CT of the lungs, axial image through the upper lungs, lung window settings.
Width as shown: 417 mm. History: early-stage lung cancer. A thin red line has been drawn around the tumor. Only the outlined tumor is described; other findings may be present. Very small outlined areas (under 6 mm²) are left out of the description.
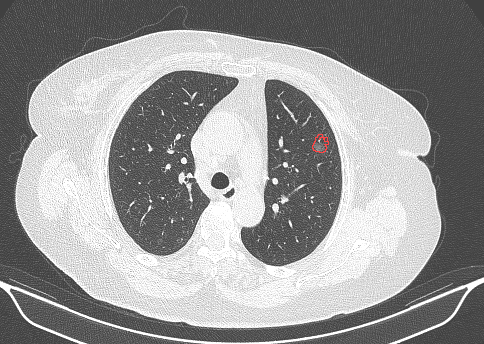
On this image: This slice shows a nodule in the upper left lung, surrounded by aerated lung, about 15 by 14 mm.
IMPRESSION: This is the known early-stage lung cancer.